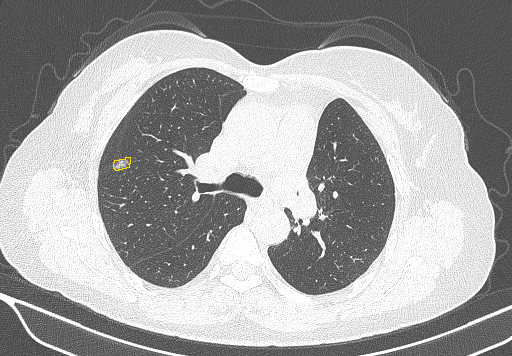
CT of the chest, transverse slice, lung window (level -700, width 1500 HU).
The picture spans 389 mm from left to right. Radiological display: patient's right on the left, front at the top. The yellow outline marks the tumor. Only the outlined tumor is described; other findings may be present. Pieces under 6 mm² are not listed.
FINDINGS: There is a nodule within the right lung, with aerated lung around it, measuring about 14 by 9 mm on this slice.
Conclusion: Primary lung cancer should be considered.